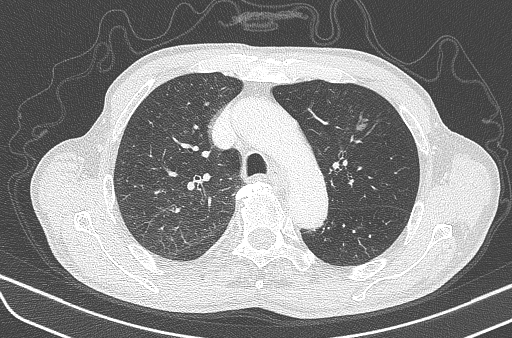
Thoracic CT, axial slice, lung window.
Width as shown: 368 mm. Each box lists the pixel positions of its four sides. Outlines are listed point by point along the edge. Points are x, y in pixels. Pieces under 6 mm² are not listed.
FINDINGS: The outlined tumor is cut in two separate parts on this slice. The tumor lies within the left lung, with aerated lung around it, anteriorly. Part 1 measures about 10 by 9 mm. Part 2 measures about 5 by 2 mm. The tumor is larger on the slices above. Part 1. Outline: (362, 119) (367, 120) (369, 125) (364, 130) (362, 129) (358, 130) (356, 127) (357, 123). Part 2. Location on the image: left=352, top=134, right=353, bottom=140.